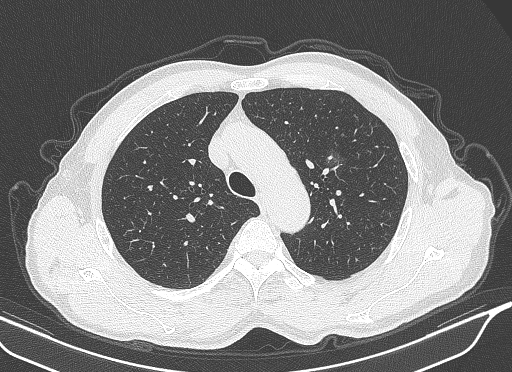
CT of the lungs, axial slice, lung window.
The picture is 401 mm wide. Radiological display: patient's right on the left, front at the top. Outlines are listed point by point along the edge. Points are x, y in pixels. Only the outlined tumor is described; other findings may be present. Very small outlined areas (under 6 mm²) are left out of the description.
{"findings": "This slice shows a ground-glass nodule in the upper left lung, surrounded by aerated lung, about 22 by 17 mm.", "position": "Its edge follows 330,150 339,152 340,155 347,161 347,164 343,169 344,170 343,174 337,173 334,169 332,170 325,163 327,160 326,157 329,154 328,152.", "impression": "Concerning for primary lung cancer."}